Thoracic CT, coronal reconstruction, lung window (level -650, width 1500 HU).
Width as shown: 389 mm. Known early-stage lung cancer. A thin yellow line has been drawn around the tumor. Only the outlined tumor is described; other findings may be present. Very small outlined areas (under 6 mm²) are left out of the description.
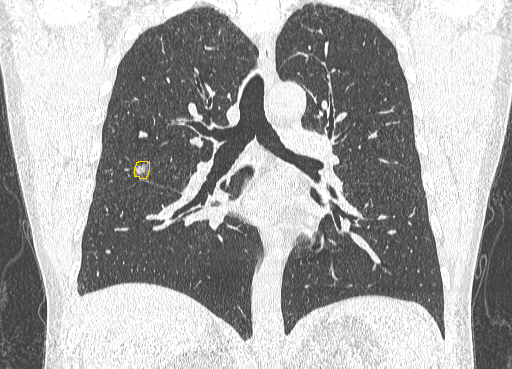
FINDINGS: A nodule is seen in the mid right lung, surrounded by aerated lung; it measures about 14 x 13 mm here.
Conclusion: This is the known early-stage lung cancer.